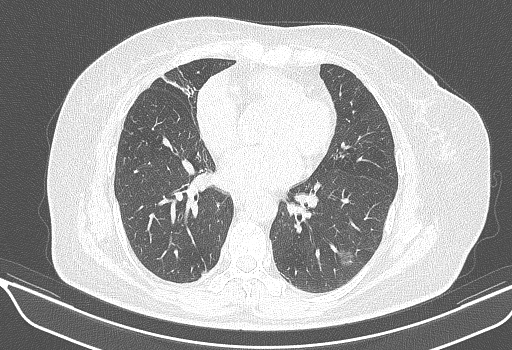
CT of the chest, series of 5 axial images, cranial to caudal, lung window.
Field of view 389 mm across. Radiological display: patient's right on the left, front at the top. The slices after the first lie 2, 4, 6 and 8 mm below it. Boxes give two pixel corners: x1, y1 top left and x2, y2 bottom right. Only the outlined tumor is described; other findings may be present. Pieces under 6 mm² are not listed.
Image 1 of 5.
A nodule is seen within the lower left lung, with aerated lung around it, toward the back; it measures about 1.4 x 1.3 cm here. Position: x1=340 y1=250 x2=353 y2=265.
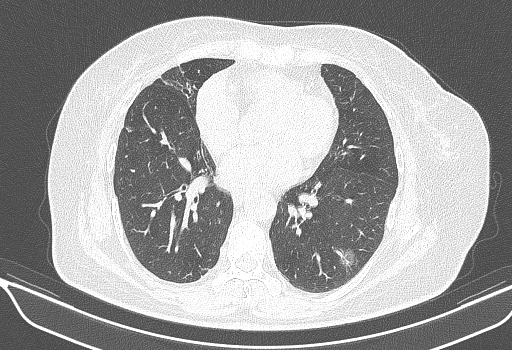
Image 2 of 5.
It measures about 1.5 x 1.3 cm on this slice.
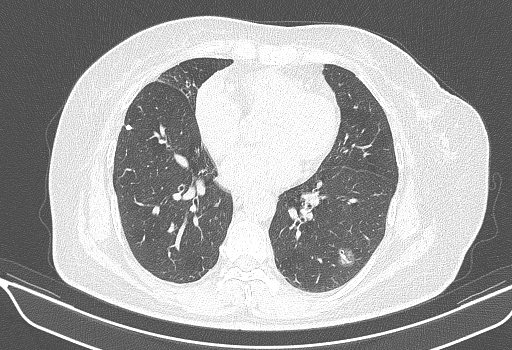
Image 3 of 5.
It measures about 17 by 14 mm on this slice.
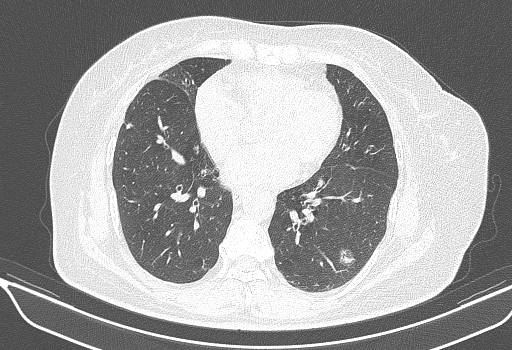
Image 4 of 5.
The nodule measures about 1.7 x 1.4 cm here.
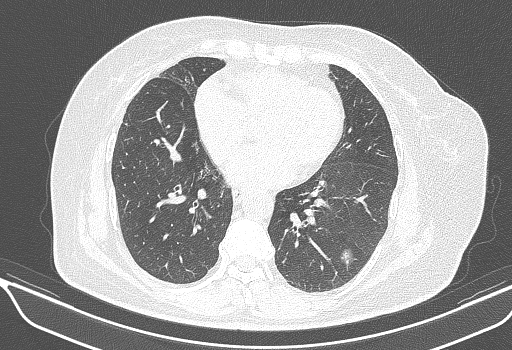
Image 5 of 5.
It measures about 15 x 12 mm on this slice. Location on the image: x1=338 y1=250 x2=356 y2=265.
Summary: The nodule measures 17 x 14 mm at its widest and spans 13 mm craniocaudally. Suspicious for primary lung cancer.